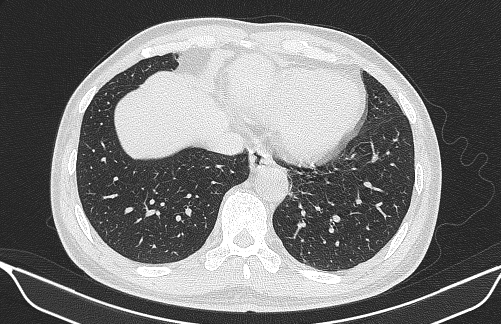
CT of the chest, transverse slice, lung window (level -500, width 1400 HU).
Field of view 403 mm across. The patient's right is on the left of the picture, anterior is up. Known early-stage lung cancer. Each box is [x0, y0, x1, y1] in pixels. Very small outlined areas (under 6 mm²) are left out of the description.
Nodule in the lower left lung, about 9 x 6 mm in this plane. The tumor is larger on the slices below. It lies within [288, 190, 297, 199].